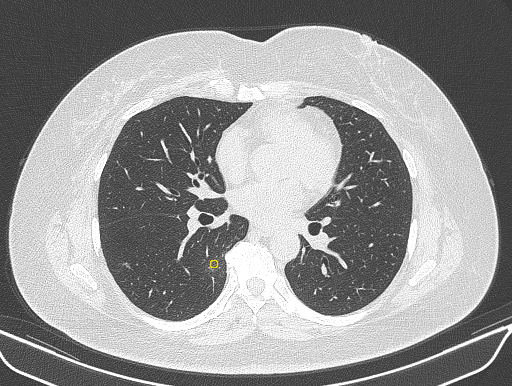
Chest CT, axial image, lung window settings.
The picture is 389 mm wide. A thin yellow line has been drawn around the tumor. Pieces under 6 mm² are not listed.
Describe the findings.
This slice shows a nodule within the mid right lung, posteriorly, about 5 x 5 mm. This slice lies near the upper end of the tumor.